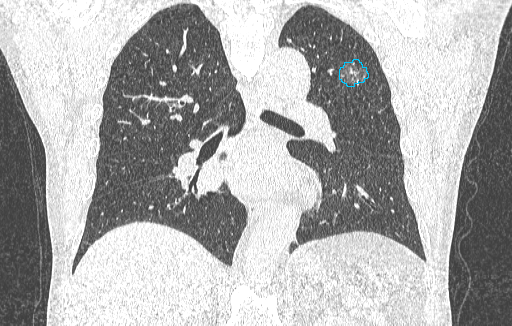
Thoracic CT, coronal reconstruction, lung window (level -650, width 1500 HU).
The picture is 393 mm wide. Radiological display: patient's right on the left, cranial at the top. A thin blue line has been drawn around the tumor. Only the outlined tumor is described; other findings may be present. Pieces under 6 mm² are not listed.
Description: This plane shows a nodule within the upper left lung, with aerated lung around it, about 2.2 x 2.1 cm.
Impression: Concerning for primary lung cancer.